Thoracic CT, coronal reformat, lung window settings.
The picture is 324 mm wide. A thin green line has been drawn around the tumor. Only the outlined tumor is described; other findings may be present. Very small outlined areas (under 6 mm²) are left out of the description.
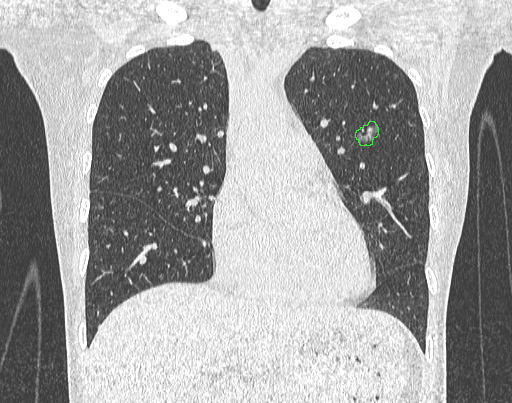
On this image: Nodule within the left lung, with aerated lung around it, about 1.6 x 1.2 cm in this plane.
Conclusion: Concerning for primary lung cancer.